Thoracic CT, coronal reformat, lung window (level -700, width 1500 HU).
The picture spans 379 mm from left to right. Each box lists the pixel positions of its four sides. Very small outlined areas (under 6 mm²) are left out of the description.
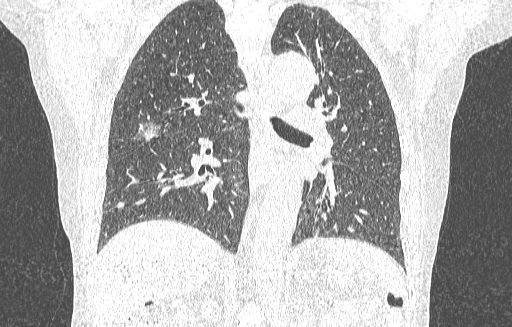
{"findings": "There is a nodule within the mid right lung, with aerated lung around it, measuring about 25 by 15 mm on this plane.", "position": "left=130, top=122, right=161, bottom=142.", "impression": "Primary lung cancer should be considered."}